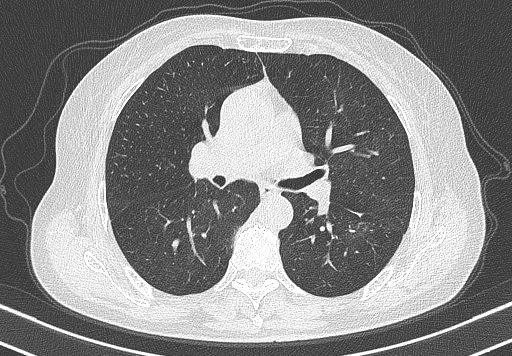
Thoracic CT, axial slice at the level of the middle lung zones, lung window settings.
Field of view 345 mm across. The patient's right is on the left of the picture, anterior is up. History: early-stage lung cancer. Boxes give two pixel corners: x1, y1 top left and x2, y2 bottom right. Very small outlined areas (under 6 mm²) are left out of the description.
There is a nodule within the mid left lung, with aerated lung around it, posteriorly, measuring about 5 by 4 mm on this slice. This slice lies near the upper end of the tumor. Its bounding box is x1=349 y1=225 x2=353 y2=230.